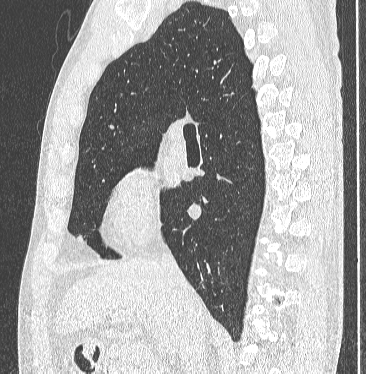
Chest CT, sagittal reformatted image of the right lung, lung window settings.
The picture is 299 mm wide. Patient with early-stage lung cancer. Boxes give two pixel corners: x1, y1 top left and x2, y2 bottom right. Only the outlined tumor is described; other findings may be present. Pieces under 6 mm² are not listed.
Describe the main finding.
A lesion is seen in the lower right lung; it measures about 7 x 5 mm here. This plane passes near the tumor's edge.
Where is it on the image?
It lies within x1=201 y1=267 x2=208 y2=272.